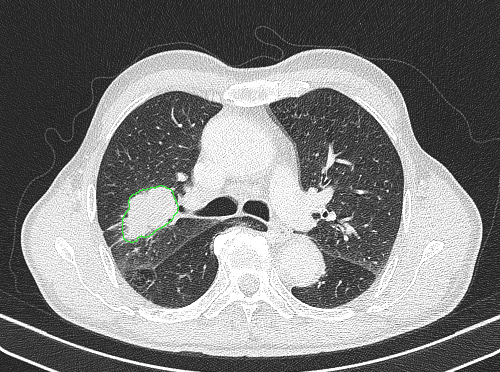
CT of the lungs, axial slice, lung window (level -500, width 1400 HU).
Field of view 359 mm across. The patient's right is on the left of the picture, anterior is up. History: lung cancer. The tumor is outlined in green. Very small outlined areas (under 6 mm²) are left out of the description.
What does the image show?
A solid mass is seen in the mid right lung; it measures about 48 x 32 mm here. In keeping with the known lung cancer.